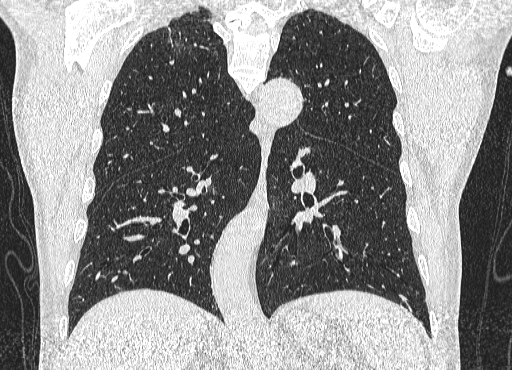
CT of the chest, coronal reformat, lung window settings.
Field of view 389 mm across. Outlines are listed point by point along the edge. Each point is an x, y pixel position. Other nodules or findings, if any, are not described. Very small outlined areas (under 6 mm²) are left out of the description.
- Findings: This plane shows a lesion in the upper right lung, surrounded by aerated lung, about 2.5 x 1.5 cm. Only the margin of the tumor lies in this plane.
- Position: (180, 22) (185, 22) (187, 24) (187, 29) (181, 32) (182, 34) (184, 34) (184, 36) (182, 36) (181, 38) (183, 41) (189, 43) (188, 48) (185, 48) (182, 51) (182, 53) (180, 53) (178, 50) (171, 48) (170, 46) (170, 43) (175, 41) (177, 38) (178, 24).